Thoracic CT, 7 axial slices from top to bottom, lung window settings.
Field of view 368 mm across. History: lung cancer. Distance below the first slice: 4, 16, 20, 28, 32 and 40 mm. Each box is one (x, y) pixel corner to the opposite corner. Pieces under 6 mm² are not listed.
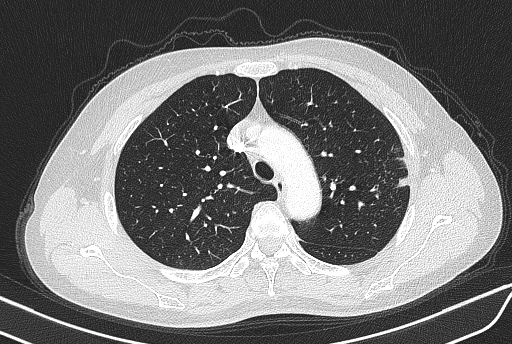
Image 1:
A lesion is seen in the upper left lung; it measures about 12 x 9 mm here. This slice lies near the upper end of the tumor. Its bounding box is (399, 173) to (409, 187).
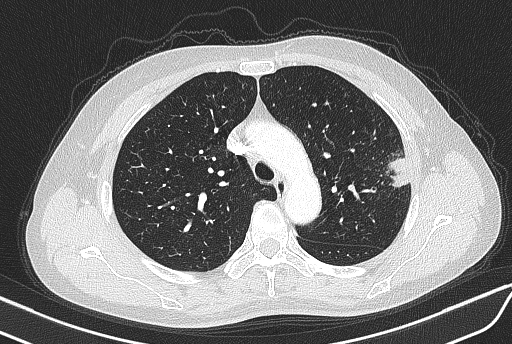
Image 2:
At this level it is about 22 x 19 mm. The tumor is larger on the slices below.
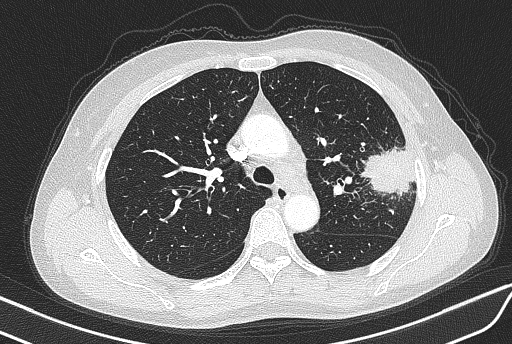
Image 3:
It measures about 3.9 x 3.5 cm on this slice.
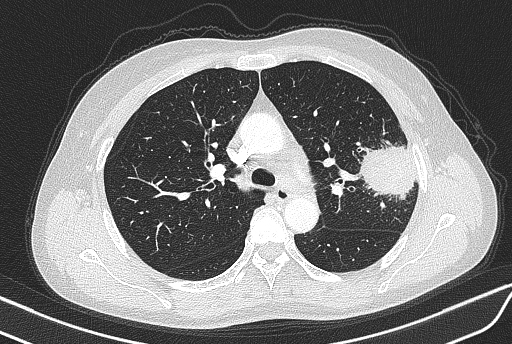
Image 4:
This slice shows a solid mass in the left lung, about 43 x 41 mm.
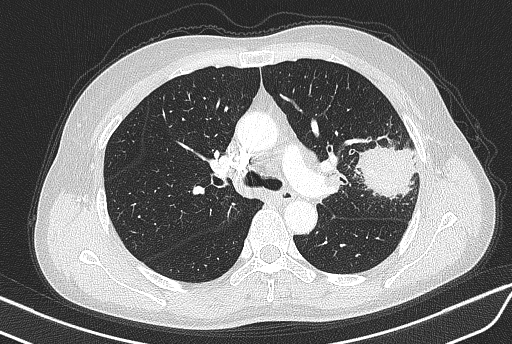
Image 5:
Solid mass in the left lung, about 4.4 x 4.1 cm in this plane.
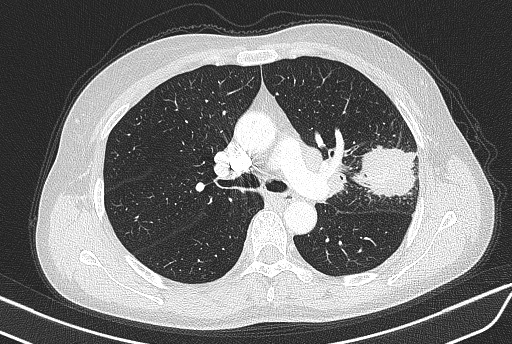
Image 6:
At this level it is about 43 x 39 mm.
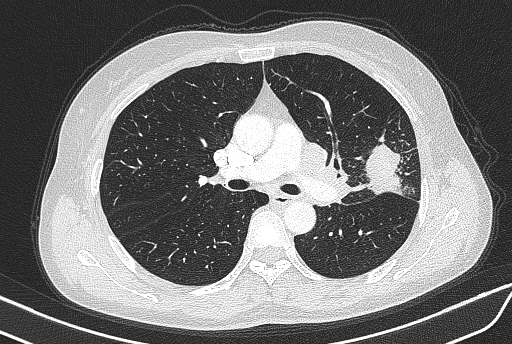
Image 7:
A solid mass is seen in the mid left lung, surrounded by aerated lung; it measures about 43 x 34 mm here.
Impression: The solid mass measures 4.4 x 4.1 cm at its widest and spans 51 mm craniocaudally. In keeping with the known lung cancer.